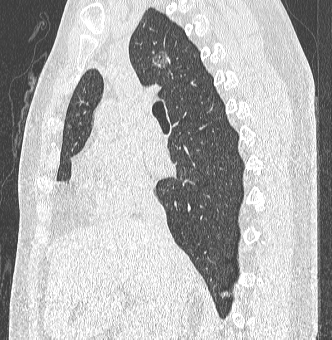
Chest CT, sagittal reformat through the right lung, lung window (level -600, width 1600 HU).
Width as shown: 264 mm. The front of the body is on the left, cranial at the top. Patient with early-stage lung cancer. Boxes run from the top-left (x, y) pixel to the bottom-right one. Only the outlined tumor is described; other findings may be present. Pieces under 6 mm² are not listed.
Description: There is a nodule in the upper right lung, measuring about 18 by 14 mm on this plane. Position: (153, 52) to (168, 72).
Impression: In keeping with the known early-stage lung cancer.